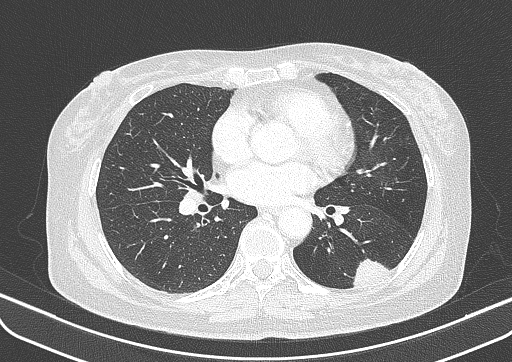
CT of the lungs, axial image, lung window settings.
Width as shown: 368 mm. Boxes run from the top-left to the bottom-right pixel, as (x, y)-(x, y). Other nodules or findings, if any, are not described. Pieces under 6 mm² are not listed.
A solid lesion is seen within the mid left lung, toward the back; it measures about 27 x 22 mm here. Its bounding box is (353, 259)-(387, 288). Suspicious for primary lung cancer.